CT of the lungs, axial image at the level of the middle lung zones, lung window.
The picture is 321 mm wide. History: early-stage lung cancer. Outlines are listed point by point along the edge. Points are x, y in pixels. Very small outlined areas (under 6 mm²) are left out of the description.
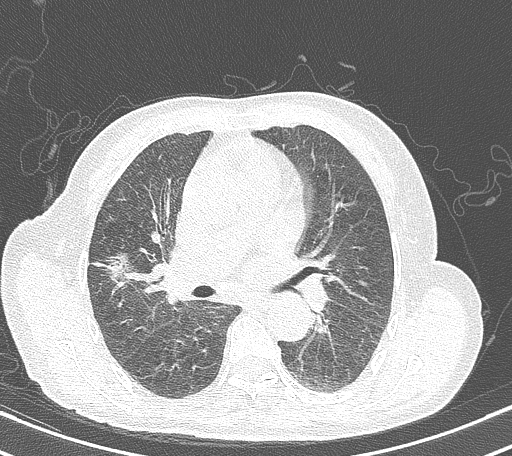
Solid nodule within the mid right lung, with aerated lung around it, about 23 by 19 mm in this plane. Its outline runs through (124, 251) (128, 255) (128, 258) (134, 262) (135, 268) (132, 273) (133, 277) (131, 282) (127, 286) (117, 286) (113, 284) (111, 279) (112, 273) (109, 268) (110, 266) (107, 264) (107, 261) (112, 260) (114, 256). This is the known early-stage lung cancer.